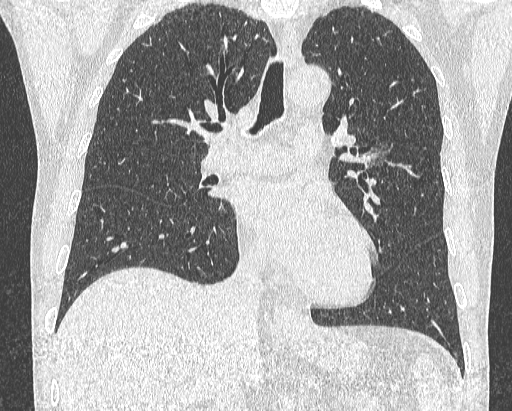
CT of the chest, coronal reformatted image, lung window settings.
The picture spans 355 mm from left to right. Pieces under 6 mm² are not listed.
{"findings": "Ground-glass nodule in the mid left lung, surrounded by aerated lung, about 20 by 16 mm in this plane.", "impression": "Suspicious for primary lung cancer."}